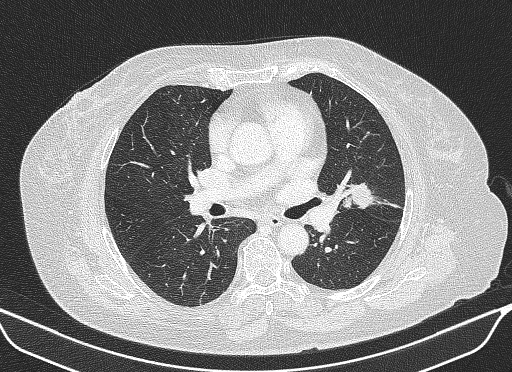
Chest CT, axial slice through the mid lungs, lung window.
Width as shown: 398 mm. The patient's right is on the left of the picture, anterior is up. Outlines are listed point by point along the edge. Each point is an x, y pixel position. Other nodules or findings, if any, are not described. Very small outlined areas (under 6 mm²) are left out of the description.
{"findings": "This slice shows a solid nodule within the mid left lung, about 32 x 23 mm.", "position": "Its edge follows 358,184 364,184 367,189 371,191 373,196 377,195 375,199 381,201 382,205 371,205 365,208 360,207 355,210 351,209 349,205 345,207 343,202 345,190 349,190 351,187.", "impression": "Concerning for primary lung cancer."}